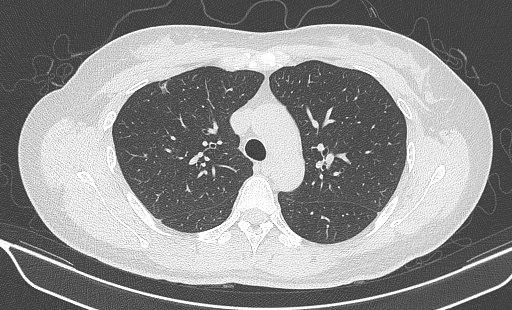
Chest CT, transverse slice, lung window settings.
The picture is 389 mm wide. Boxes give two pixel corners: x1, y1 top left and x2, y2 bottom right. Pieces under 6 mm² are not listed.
This slice shows a nodule in the right lung, toward the front, about 15 x 10 mm. Its bounding box is x1=159 y1=77 x2=171 y2=95. Primary lung cancer should be considered.